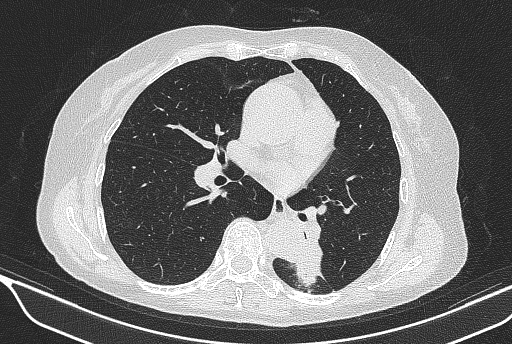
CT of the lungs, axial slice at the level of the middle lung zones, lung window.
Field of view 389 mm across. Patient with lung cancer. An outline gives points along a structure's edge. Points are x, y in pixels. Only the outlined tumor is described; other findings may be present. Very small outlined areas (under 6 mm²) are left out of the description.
FINDINGS: A solid mass is seen in the mid left lung, posteriorly; it measures about 5.5 x 3.2 cm here. Outline: 309,221 314,221 320,228 318,233 322,247 322,270 325,276 319,278 318,283 308,291 300,291 294,279 289,276 290,268 299,265 296,262 288,262 286,258 302,252 302,235 305,232 304,227.
Conclusion: This is the known lung cancer.